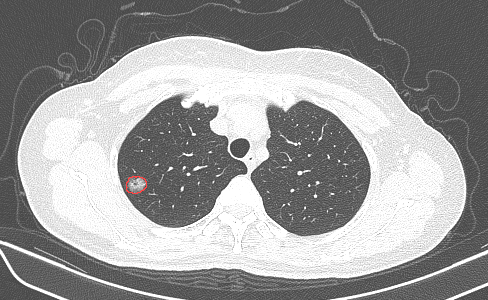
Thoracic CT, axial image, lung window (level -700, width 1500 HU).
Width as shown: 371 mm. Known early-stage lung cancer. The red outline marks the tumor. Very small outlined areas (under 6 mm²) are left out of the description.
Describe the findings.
This slice shows a nodule within the upper right lung, with aerated lung around it, about 1.5 x 1.2 cm. This is the known early-stage lung cancer.